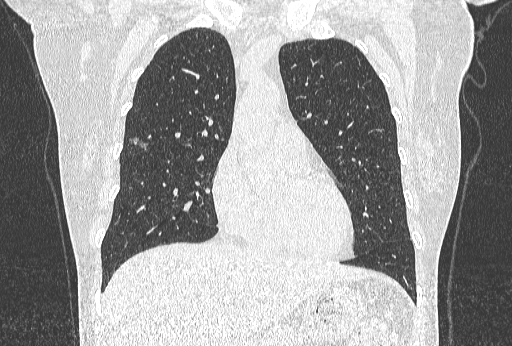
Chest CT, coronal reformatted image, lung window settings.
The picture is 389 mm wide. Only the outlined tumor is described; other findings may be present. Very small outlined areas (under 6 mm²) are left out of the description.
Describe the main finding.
A nodule is seen in the mid right lung, surrounded by aerated lung; it measures about 1.6 x 1.1 cm here. Suspicious for primary lung cancer.